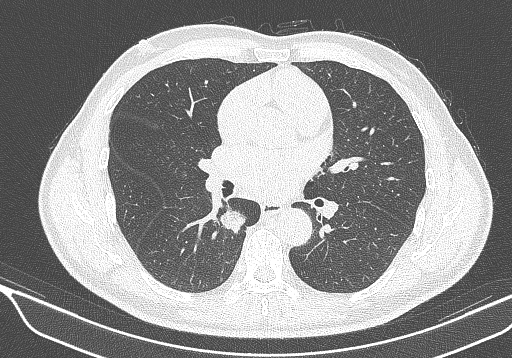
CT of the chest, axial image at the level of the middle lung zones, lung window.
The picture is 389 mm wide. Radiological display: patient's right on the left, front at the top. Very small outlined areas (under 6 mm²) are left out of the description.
There is a nodule in the mid right lung, measuring about 2.0 x 1.8 cm on this slice. Primary lung cancer should be considered.